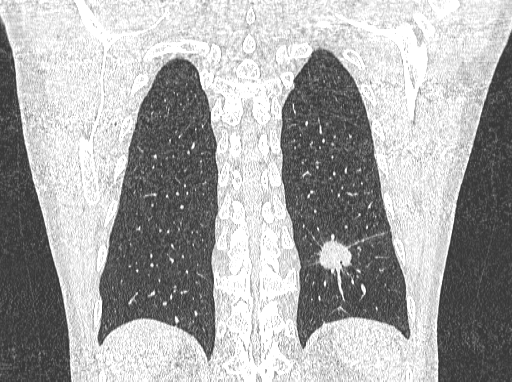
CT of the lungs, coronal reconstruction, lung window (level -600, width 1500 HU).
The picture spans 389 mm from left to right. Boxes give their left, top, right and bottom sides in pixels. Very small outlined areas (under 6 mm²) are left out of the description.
Solid nodule in the lower left lung, surrounded by aerated lung, about 31 by 25 mm in this plane. Location on the image: left=318, top=238, right=350, bottom=277. Concerning for primary lung cancer.